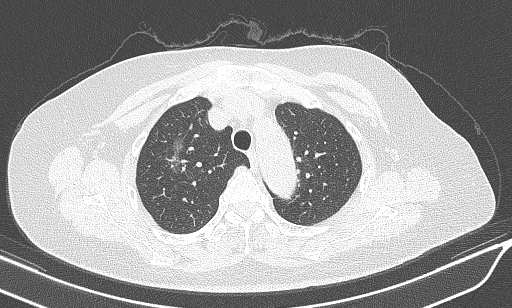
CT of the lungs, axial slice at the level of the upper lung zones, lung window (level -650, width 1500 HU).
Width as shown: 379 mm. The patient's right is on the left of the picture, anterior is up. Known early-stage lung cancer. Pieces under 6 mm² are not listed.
FINDINGS: There is a lesion within the upper right lung, with aerated lung around it, measuring about 24 x 13 mm on this slice.
Impression: In keeping with the known early-stage lung cancer.